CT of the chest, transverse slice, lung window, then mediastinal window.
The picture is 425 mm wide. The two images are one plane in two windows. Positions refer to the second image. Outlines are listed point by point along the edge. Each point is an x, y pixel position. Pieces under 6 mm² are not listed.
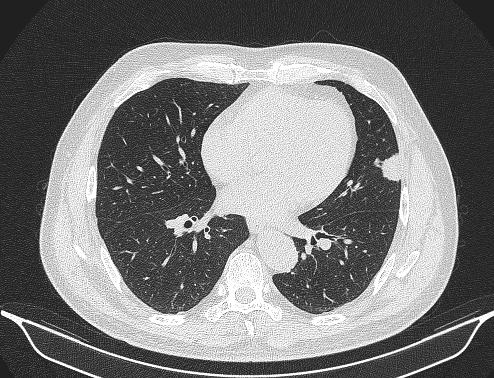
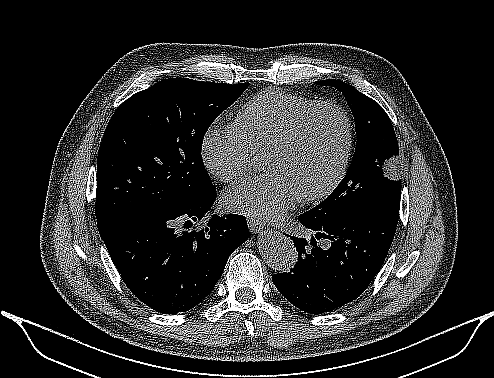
FINDINGS: Solid nodule within the left lung, about 28 by 24 mm in this plane. Its outline runs through 396,152 399,152 401,154 401,157 399,159 400,160 399,162 400,165 400,181 399,182 395,182 392,179 390,180 387,178 385,179 382,178 380,172 381,169 379,166 380,163 384,159 388,156 393,155.
Conclusion: Primary lung cancer should be considered.